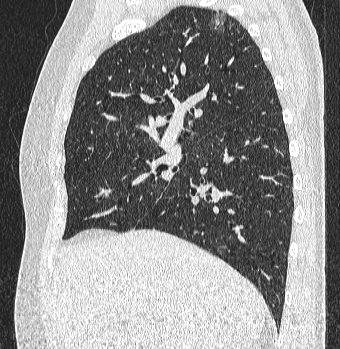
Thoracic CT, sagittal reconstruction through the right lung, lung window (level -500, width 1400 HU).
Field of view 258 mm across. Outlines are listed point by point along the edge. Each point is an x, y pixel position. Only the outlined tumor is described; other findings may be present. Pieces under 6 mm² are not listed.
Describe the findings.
There is a nodule within the upper right lung, measuring about 20 x 18 mm on this plane. Concerning for primary lung cancer.
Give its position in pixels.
Its outline runs through (213, 14) (225, 14) (227, 17) (226, 23) (230, 24) (231, 28) (228, 30) (226, 35) (223, 32) (222, 33) (210, 32) (210, 22) (212, 21).